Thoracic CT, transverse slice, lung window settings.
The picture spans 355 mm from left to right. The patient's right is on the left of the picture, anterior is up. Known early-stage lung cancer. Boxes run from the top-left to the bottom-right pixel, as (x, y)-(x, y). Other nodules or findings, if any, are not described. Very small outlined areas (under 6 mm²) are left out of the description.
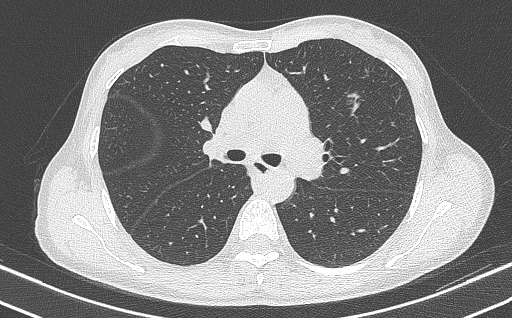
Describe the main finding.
This slice shows a nodule within the mid left lung, with aerated lung around it, anteriorly, about 1.4 x 1.2 cm. This is the known early-stage lung cancer.
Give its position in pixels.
Position: (348, 93)-(365, 109).